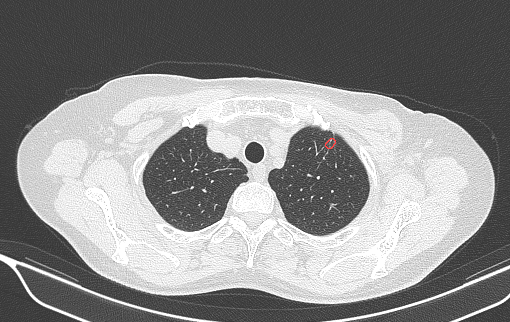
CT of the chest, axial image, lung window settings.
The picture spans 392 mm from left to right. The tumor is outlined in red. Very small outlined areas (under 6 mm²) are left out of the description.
FINDINGS: There is a nodule in the upper left lung, surrounded by aerated lung, toward the front, measuring about 8 x 6 mm on this slice. The tumor is larger on the slices below.